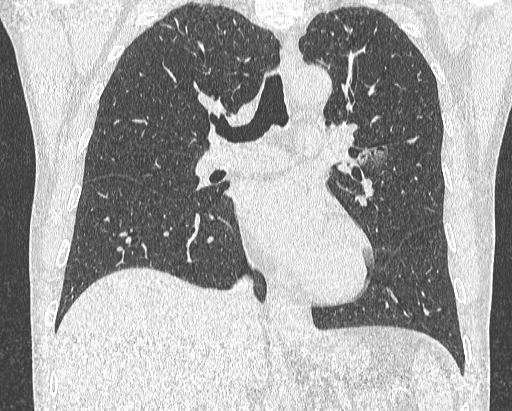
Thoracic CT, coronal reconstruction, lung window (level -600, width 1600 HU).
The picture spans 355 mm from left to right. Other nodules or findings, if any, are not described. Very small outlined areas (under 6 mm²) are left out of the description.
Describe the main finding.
There is a ground-glass nodule within the mid left lung, with aerated lung around it, measuring about 21 by 18 mm on this plane. Suspicious for primary lung cancer.